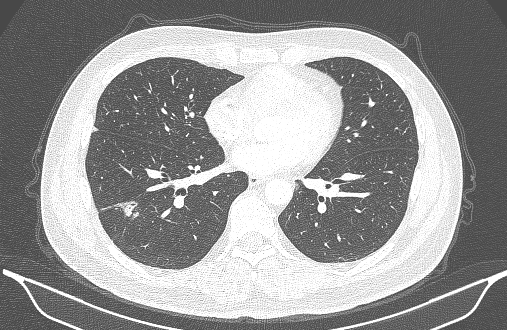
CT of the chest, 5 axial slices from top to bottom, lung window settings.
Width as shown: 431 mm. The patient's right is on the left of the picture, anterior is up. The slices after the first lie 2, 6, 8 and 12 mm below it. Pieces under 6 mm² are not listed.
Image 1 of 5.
There is a solid nodule within the right lung, with aerated lung around it, toward the back, measuring about 2.1 x 1.5 cm on this slice.
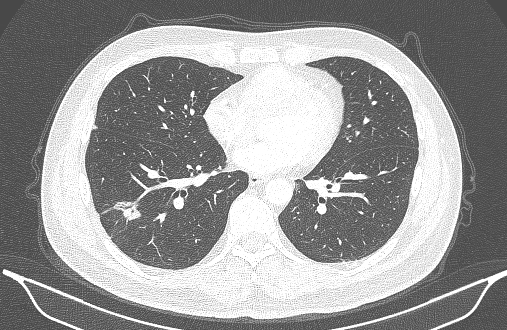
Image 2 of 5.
The solid nodule measures about 26 by 16 mm here.
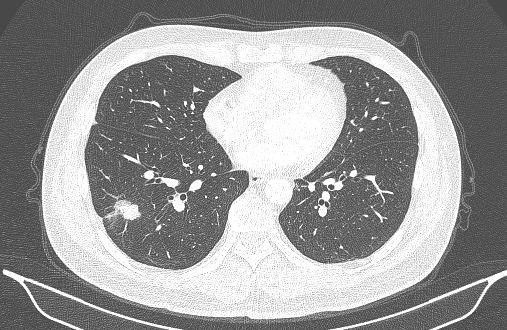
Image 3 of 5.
A solid nodule is seen in the lower right lung, surrounded by aerated lung, posteriorly; it measures about 28 by 17 mm here.
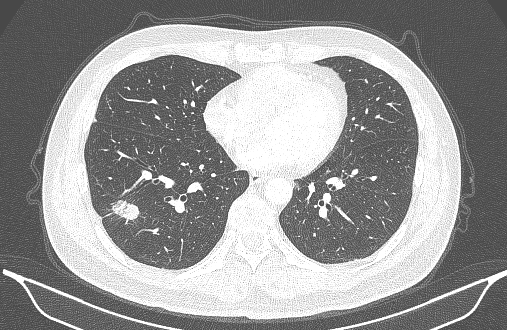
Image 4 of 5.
At this level it is about 26 x 17 mm.
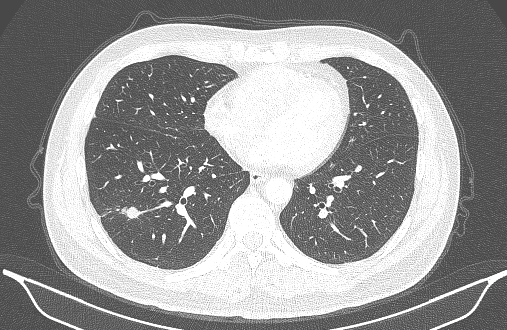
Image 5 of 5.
It measures about 24 by 13 mm on this slice.
Summary: Solid nodule measuring 2.8 x 1.7 cm on its widest slice and 19 mm from top to bottom, volume about 3.9 mL. Primary lung cancer should be considered.